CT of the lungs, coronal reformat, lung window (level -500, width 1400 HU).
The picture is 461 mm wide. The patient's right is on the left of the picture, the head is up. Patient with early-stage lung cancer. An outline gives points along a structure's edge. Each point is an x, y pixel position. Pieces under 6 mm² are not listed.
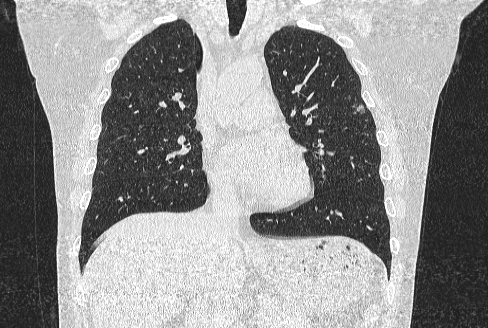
- Findings: This plane shows a nodule within the left lung, about 12 x 11 mm.
- Position: Its edge follows 360,103 363,104 365,110 364,113 360,112 356,113 355,112 355,108.
- Impression: In keeping with the known early-stage lung cancer.